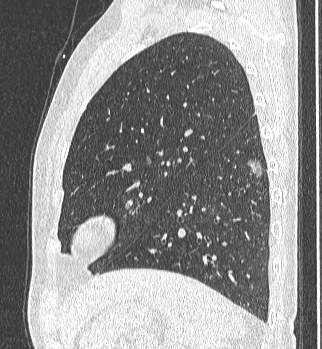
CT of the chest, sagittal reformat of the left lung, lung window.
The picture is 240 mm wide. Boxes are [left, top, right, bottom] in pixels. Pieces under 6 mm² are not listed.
{"findings": "This plane shows a nodule within the mid left lung, with aerated lung around it, posteriorly, about 1.7 x 1.5 cm.", "position": "[248, 159, 262, 176].", "impression": "Primary lung cancer should be considered."}